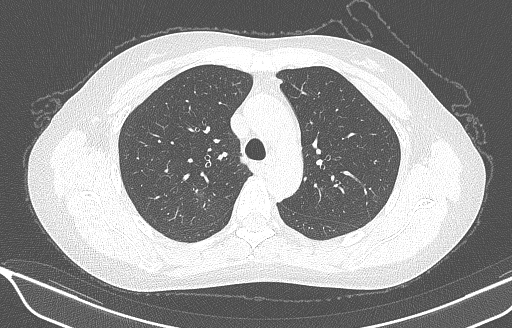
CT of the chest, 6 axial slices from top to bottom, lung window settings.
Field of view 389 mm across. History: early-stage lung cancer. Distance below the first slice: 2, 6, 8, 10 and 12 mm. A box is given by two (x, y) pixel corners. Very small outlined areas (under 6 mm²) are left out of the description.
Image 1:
A nodule is seen within the right lung, posteriorly; it measures about 1.3 x 1.0 cm here. This slice lies near the upper end of the tumor. Position: (198, 190)-(213, 203).
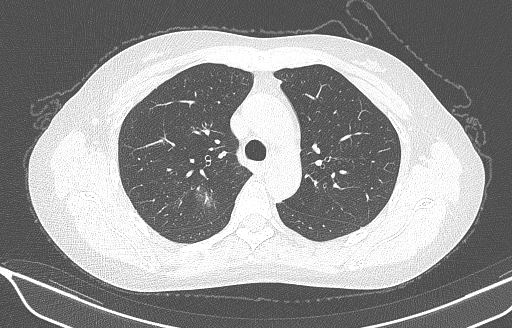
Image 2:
It measures about 1.7 x 1.4 cm on this slice. Position: (195, 186)-(213, 206).
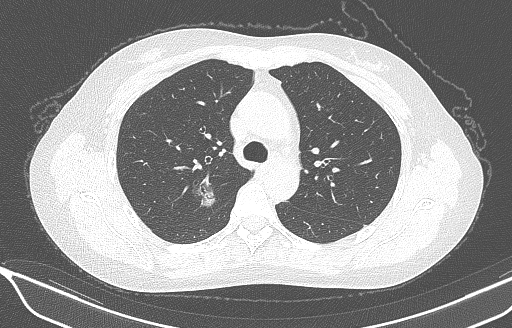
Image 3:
It measures about 23 by 19 mm on this slice. Location on the image: (191, 179)-(215, 207).
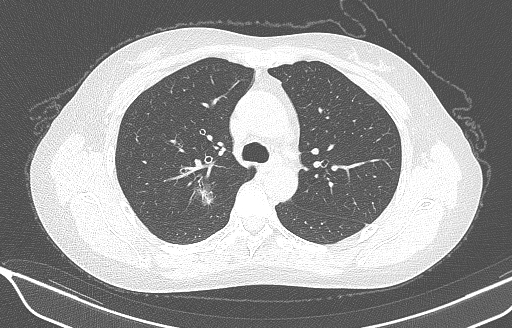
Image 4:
The nodule measures about 23 by 20 mm here. Location on the image: (191, 178)-(216, 206).
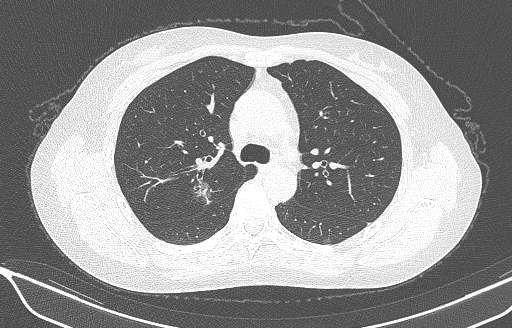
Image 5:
It measures about 23 by 18 mm on this slice. Its bounding box is (191, 179)-(215, 204).
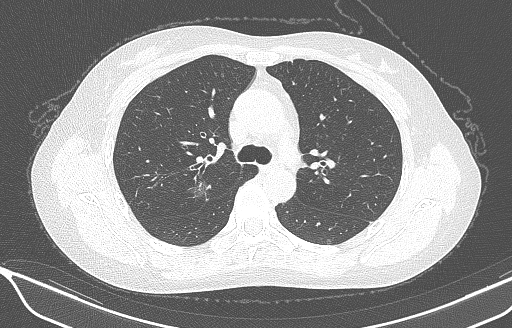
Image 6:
It measures about 1.8 x 1.4 cm on this slice. Position: (192, 181)-(212, 203).
Conclusion: Nodule measuring 23 by 20 mm on its widest slice and 19 mm from top to bottom, volume about 3.1 mL. In keeping with the known early-stage lung cancer.